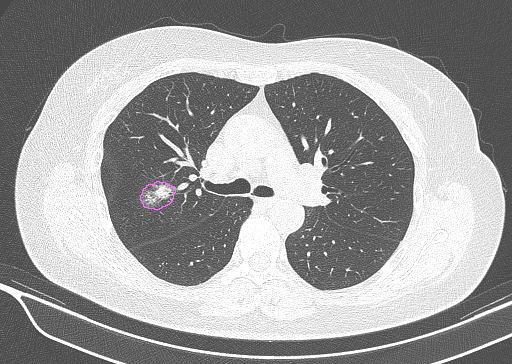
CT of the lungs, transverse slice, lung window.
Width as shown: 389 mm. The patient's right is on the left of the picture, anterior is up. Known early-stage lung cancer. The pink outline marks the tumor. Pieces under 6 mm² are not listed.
{"findings": "Nodule within the right lung, with aerated lung around it, about 27 by 20 mm in this plane.", "impression": "This is the known early-stage lung cancer."}